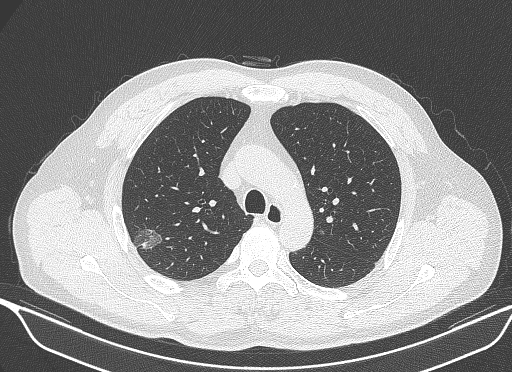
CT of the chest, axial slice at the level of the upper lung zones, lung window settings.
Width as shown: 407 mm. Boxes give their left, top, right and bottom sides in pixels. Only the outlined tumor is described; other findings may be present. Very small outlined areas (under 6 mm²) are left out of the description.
Findings: This slice shows a nodule within the upper right lung, with aerated lung around it, posteriorly, about 2.3 x 1.8 cm. Position: left=136, top=229, right=162, bottom=249.
Impression: Suspicious for primary lung cancer.